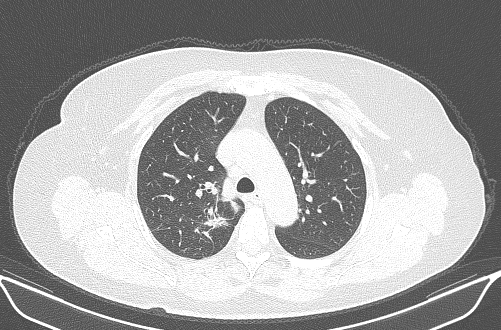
CT of the chest, axial slice, lung window.
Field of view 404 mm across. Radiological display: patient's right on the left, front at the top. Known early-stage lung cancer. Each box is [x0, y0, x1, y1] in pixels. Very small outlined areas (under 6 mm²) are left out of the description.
- Findings: Two separate areas of tumor are outlined on this slice. The tumor lies in the right lung, posteriorly. Part 1 measures about 24 by 12 mm. Part 2 measures about 4 by 4 mm.
- Position: Part 1. Location on the image: [202, 216, 229, 234]. Part 2. Position: [195, 228, 199, 232].
- Impression: This is the known early-stage lung cancer.